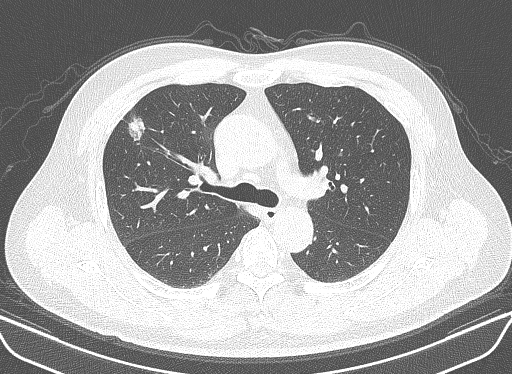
CT of the lungs, axial slice, lung window (level -700, width 1500 HU).
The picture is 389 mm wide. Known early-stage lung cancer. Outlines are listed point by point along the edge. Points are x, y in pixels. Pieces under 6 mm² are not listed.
On this image: This slice shows a nodule within the mid right lung, with aerated lung around it, anteriorly, about 19 x 15 mm. Outline: 134,116 139,119 141,118 146,125 144,128 146,131 145,134 142,135 140,139 138,140 131,138 128,131 129,127 128,120.
Summary: In keeping with the known early-stage lung cancer.